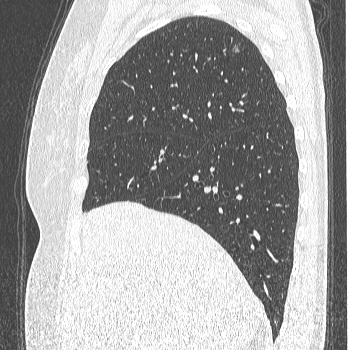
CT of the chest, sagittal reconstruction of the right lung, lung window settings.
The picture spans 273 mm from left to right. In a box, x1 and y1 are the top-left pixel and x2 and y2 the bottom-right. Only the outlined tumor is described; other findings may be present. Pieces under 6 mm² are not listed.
Description: A nodule is seen in the upper right lung, surrounded by aerated lung, posteriorly; it measures about 13 x 10 mm here. It lies within x1=232 y1=39 x2=242 y2=54.
IMPRESSION: Concerning for primary lung cancer.